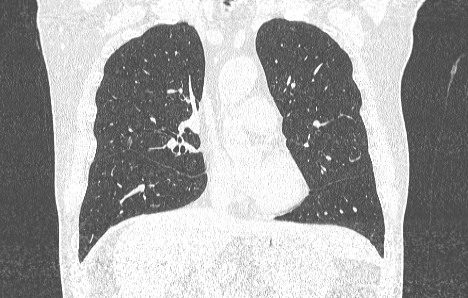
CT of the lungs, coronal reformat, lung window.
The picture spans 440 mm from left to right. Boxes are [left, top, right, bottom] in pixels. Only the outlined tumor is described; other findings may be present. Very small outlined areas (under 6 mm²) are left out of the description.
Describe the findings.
Pure ground-glass nodule within the mid right lung, with aerated lung around it, about 12 by 9 mm in this plane. Concerning for primary lung cancer.
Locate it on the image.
Location on the image: [127, 134, 135, 146].